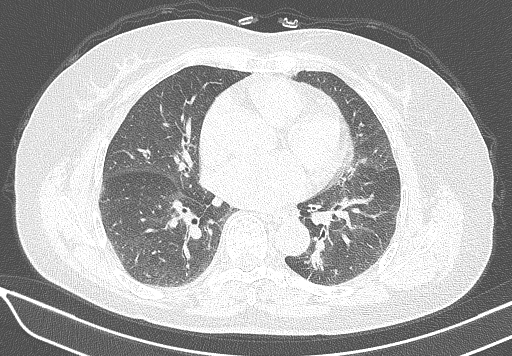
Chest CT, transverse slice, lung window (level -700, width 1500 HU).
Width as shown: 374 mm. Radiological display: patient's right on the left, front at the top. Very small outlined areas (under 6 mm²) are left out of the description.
Findings: This slice shows a solid nodule within the left lung, with aerated lung around it, posteriorly, about 1.6 x 1.1 cm.
Summary: Suspicious for primary lung cancer.